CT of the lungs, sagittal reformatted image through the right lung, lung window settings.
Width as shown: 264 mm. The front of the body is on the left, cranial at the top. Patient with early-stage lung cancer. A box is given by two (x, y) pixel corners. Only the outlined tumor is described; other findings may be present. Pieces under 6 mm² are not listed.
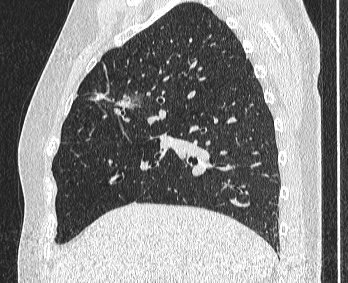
This plane shows a solid nodule within the mid right lung, with aerated lung around it, anteriorly, about 21 by 16 mm. Its bounding box is (111, 95)-(132, 117). This is the known early-stage lung cancer.